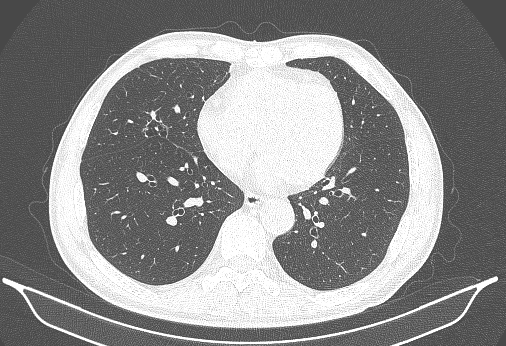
CT of the lungs, transverse slice through the lower lungs, lung window.
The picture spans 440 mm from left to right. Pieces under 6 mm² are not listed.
This slice shows a nodule in the lower right lung, surrounded by aerated lung, about 24 by 20 mm. Primary lung cancer should be considered.